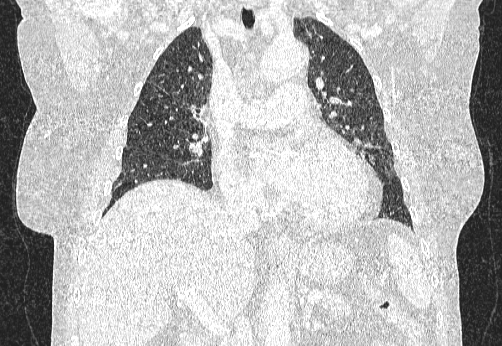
CT of the chest, coronal reformat, lung window settings.
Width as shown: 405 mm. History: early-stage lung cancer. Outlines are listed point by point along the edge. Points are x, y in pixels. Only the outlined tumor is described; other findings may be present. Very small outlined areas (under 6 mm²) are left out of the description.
On this image: This plane shows a nodule within the lower right lung, about 8 x 7 mm. This plane passes near the tumor's edge. Its outline runs through 195,155 196,155 198,161 197,163 192,163 191,159.